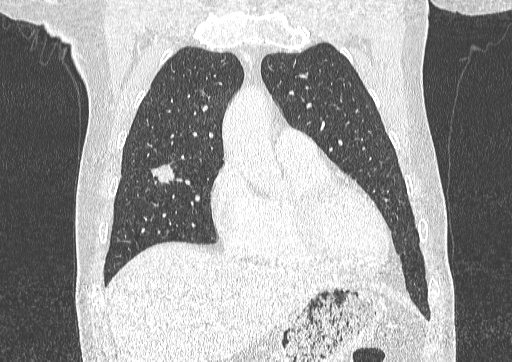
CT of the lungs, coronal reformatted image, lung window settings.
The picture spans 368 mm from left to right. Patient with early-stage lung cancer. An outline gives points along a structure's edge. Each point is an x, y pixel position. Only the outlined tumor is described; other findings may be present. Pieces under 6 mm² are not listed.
There is a solid nodule in the mid right lung, surrounded by aerated lung, measuring about 18 by 17 mm on this plane. Its edge follows (165, 163) (168, 163) (169, 166) (172, 168) (174, 177) (171, 179) (170, 183) (161, 184) (159, 183) (158, 178) (154, 176) (151, 172) (151, 168) (159, 167) (161, 164). This is the known early-stage lung cancer.